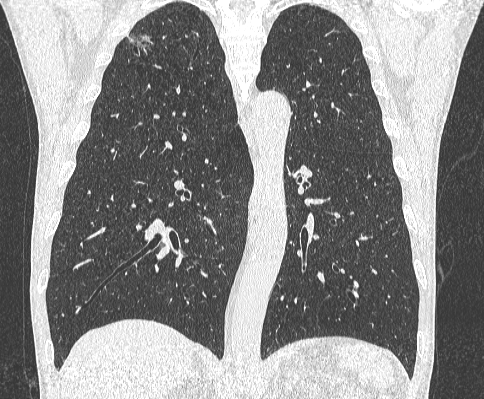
CT of the lungs, coronal reformatted image, lung window (level -600, width 1500 HU).
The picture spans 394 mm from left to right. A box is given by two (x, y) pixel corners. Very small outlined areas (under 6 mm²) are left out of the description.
FINDINGS: A lesion is seen within the upper right lung; it measures about 2.9 x 1.9 cm here. Location on the image: (122, 31)-(154, 53).
Summary: Primary lung cancer should be considered.